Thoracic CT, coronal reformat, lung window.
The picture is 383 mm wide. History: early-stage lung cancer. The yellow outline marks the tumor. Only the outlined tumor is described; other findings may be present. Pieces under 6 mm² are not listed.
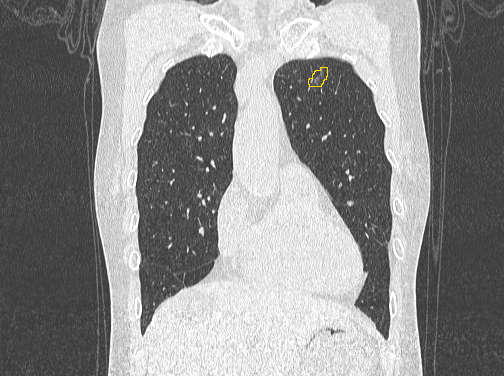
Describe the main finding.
There is a ground-glass nodule within the upper left lung, with aerated lung around it, measuring about 1.8 x 1.0 cm on this plane. This is the known early-stage lung cancer.